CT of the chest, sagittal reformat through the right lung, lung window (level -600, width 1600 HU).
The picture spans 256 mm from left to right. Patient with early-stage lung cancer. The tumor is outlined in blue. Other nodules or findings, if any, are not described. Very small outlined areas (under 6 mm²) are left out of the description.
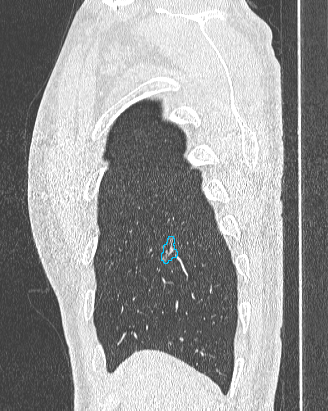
This plane shows a nodule within the lower right lung, with aerated lung around it, about 21 x 12 mm. This is the known early-stage lung cancer.